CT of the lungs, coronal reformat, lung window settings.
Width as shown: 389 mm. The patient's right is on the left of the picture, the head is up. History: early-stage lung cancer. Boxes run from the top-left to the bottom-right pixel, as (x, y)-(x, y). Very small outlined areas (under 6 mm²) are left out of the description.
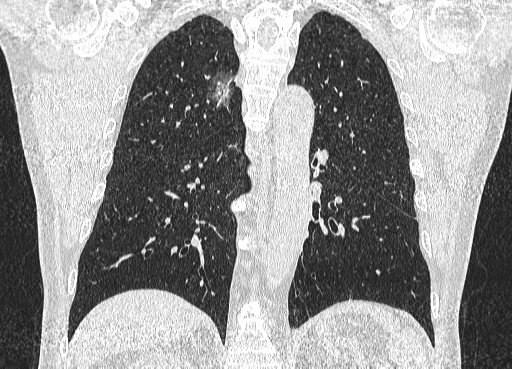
FINDINGS: There is a nodule within the upper right lung, measuring about 33 x 22 mm on this plane. Position: (208, 68)-(238, 107).
Impression: This is the known early-stage lung cancer.